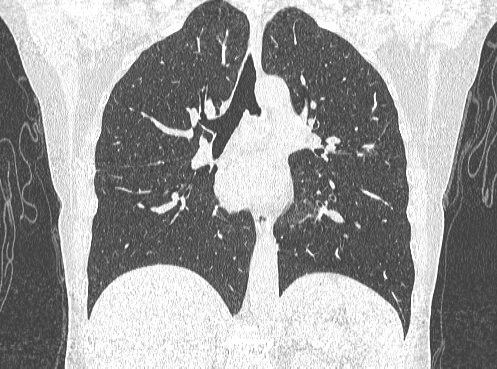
Thoracic CT, coronal reformatted image, lung window settings.
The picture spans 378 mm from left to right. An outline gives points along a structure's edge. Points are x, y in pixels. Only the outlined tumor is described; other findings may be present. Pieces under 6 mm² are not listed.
This plane shows a nodule within the mid left lung, with aerated lung around it, about 15 x 13 mm. Its edge follows 369,141 377,143 378,153 376,157 368,156 363,150 363,143 367,143. Primary lung cancer should be considered.